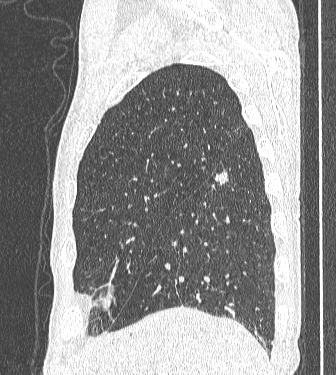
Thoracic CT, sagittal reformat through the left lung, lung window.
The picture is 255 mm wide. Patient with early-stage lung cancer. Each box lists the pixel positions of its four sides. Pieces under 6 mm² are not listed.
Description: A solid nodule is seen within the mid left lung, with aerated lung around it, toward the back; it measures about 14 x 12 mm here. Position: left=214, top=168, right=228, bottom=183.
Summary: This is the known early-stage lung cancer.